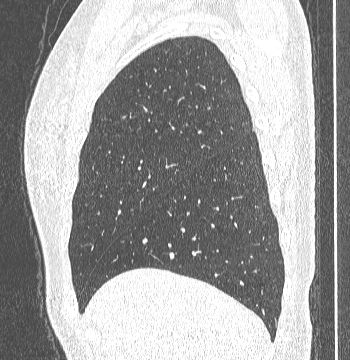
CT of the lungs, sagittal reconstruction of the right lung, lung window.
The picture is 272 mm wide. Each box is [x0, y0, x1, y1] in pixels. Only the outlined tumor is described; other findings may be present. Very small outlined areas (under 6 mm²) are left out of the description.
FINDINGS: This plane shows a nodule in the right lung, surrounded by aerated lung, about 6 x 3 mm. Only the margin of the tumor lies in this plane. Location on the image: [144, 105, 147, 112].